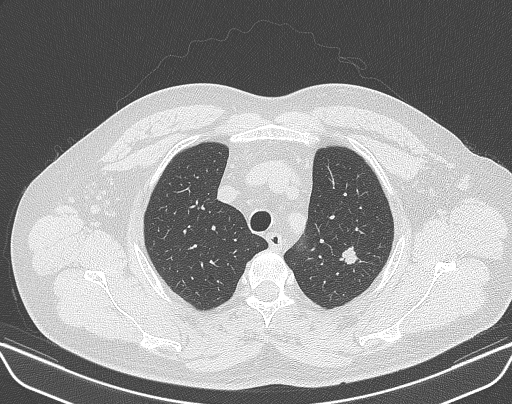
CT of the chest, axial image, lung window.
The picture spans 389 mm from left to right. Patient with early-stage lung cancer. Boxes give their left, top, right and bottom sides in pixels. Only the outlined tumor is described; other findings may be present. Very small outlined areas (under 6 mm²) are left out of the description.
- Findings: A solid nodule is seen within the upper left lung, with aerated lung around it; it measures about 1.3 x 1.2 cm here.
- Position: Its bounding box is left=341, top=248, right=356, bottom=263.
- Impression: This is the known early-stage lung cancer.